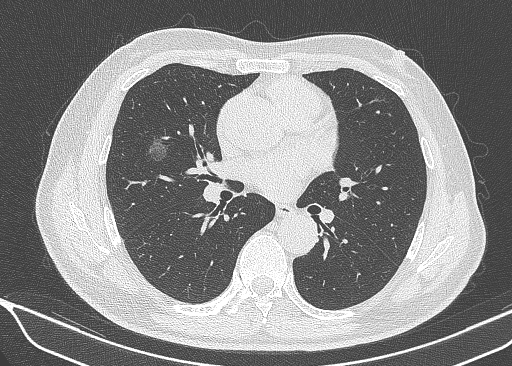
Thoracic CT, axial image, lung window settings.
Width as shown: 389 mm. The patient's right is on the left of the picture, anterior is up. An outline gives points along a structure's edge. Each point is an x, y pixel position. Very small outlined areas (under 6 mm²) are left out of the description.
Description: Ground-glass nodule within the mid right lung, with aerated lung around it, about 1.7 x 1.5 cm in this plane. Its edge follows 159,139 161,139 167,144 167,148 169,151 163,158 158,160 152,157 153,155 150,150 153,141.
Impression: Suspicious for primary lung cancer.